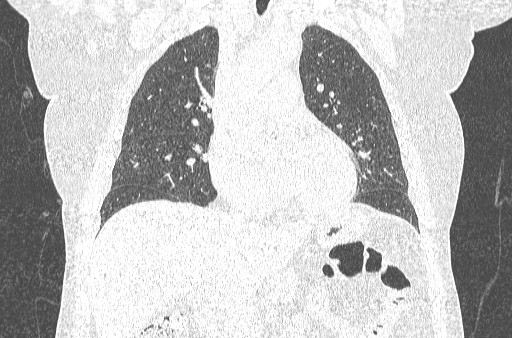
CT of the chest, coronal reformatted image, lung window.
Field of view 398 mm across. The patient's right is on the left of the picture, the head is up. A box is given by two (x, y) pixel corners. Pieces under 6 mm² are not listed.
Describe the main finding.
There is a nodule in the right lung, surrounded by aerated lung, measuring about 5 by 5 mm on this plane. Only the margin of the tumor lies in this plane.
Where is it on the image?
Position: (134, 163)-(139, 166).